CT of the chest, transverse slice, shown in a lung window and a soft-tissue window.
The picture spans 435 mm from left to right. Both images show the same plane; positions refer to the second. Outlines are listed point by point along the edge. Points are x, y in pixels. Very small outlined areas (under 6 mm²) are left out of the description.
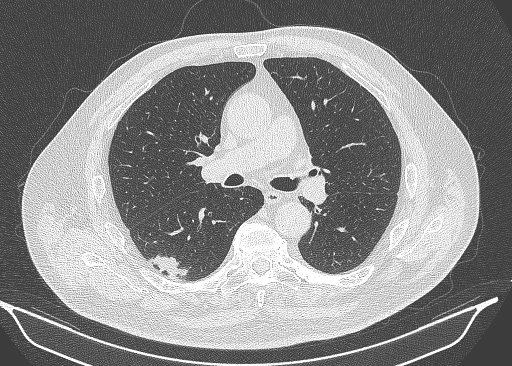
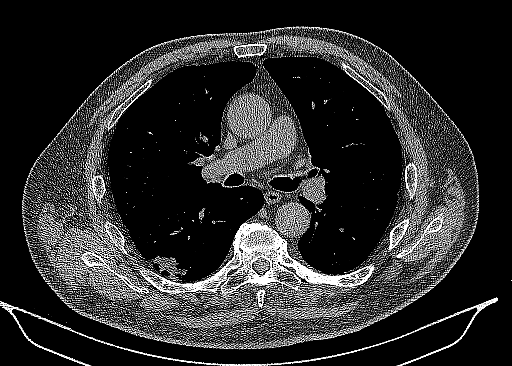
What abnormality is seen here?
A solid mass is seen within the mid right lung, toward the back; it measures about 3.6 x 1.6 cm here. Primary lung cancer should be considered.
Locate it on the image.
Outline: (157, 254) (163, 257) (166, 256) (171, 257) (178, 261) (182, 268) (183, 267) (186, 268) (187, 273) (185, 276) (187, 278) (187, 281) (186, 282) (177, 282) (175, 279) (168, 276) (167, 272) (164, 271) (164, 269) (162, 267) (156, 266) (153, 261) (155, 255).